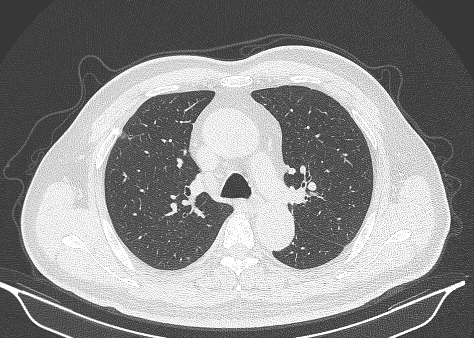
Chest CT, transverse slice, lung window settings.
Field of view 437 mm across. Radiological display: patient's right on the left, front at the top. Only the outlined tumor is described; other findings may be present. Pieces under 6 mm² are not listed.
FINDINGS: A nodule is seen within the right lung, with aerated lung around it, anteriorly; it measures about 18 by 12 mm here.
Conclusion: Suspicious for primary lung cancer.